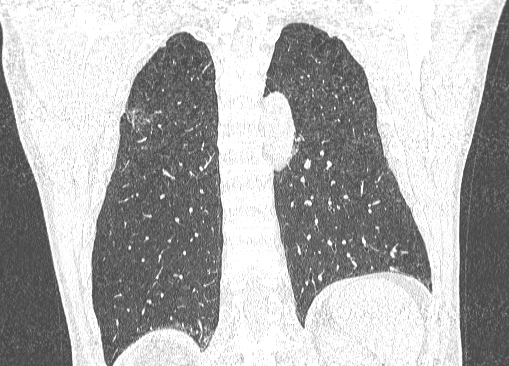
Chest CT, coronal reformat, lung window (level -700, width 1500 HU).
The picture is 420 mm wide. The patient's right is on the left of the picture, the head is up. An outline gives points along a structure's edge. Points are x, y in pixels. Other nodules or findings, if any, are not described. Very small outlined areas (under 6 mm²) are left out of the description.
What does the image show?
Nodule in the right lung, surrounded by aerated lung, about 26 x 19 mm in this plane. Primary lung cancer should be considered.
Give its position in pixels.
Its outline runs through (135, 104) (137, 106) (144, 107) (142, 113) (144, 116) (147, 116) (149, 118) (150, 123) (152, 124) (152, 126) (150, 128) (148, 126) (147, 128) (139, 129) (137, 128) (136, 123) (127, 122) (126, 120) (127, 109) (130, 106) (134, 106).